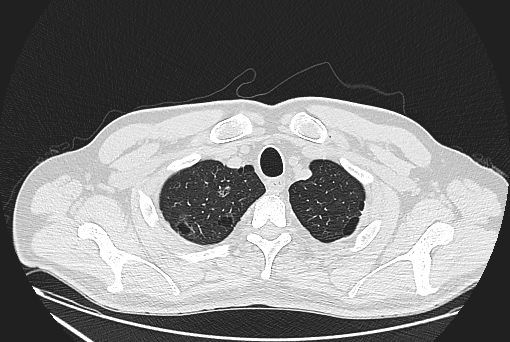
Thoracic CT, axial image, lung window.
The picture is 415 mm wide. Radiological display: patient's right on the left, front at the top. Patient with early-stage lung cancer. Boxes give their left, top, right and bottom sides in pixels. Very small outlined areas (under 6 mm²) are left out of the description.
Description: A nodule is seen in the upper right lung, surrounded by aerated lung; it measures about 12 by 10 mm here. Its bounding box is left=217, top=186, right=230, bottom=198.
Conclusion: In keeping with the known early-stage lung cancer.